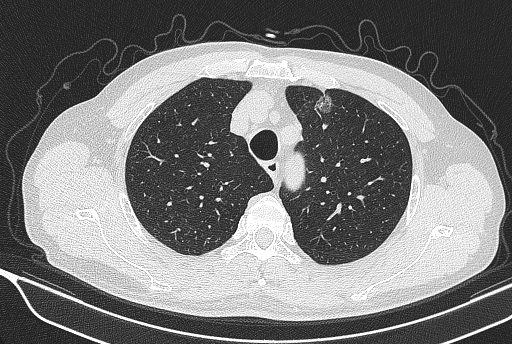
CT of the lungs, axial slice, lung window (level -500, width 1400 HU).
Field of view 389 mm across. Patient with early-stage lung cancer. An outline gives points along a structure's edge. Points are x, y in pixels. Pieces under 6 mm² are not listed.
FINDINGS: This slice shows a nodule in the upper left lung, surrounded by aerated lung, anteriorly, about 2.0 x 1.8 cm. Its outline runs through (327, 93) (330, 95) (329, 97) (330, 102) (334, 104) (334, 107) (326, 115) (319, 115) (315, 108) (311, 106) (309, 103) (311, 101) (313, 102) (317, 101) (322, 95) (324, 96).
Conclusion: This is the known early-stage lung cancer.